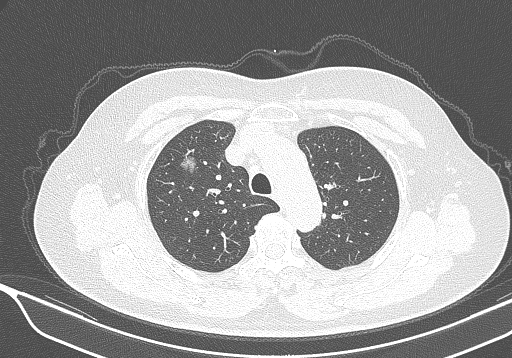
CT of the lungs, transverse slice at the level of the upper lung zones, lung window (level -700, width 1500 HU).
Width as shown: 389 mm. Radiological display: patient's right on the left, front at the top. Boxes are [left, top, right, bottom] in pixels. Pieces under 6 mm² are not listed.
On this image: Nodule within the upper right lung, with aerated lung around it, anteriorly, about 1.4 x 1.2 cm in this plane. Its bounding box is [181, 155, 195, 172].
Impression: Primary lung cancer should be considered.